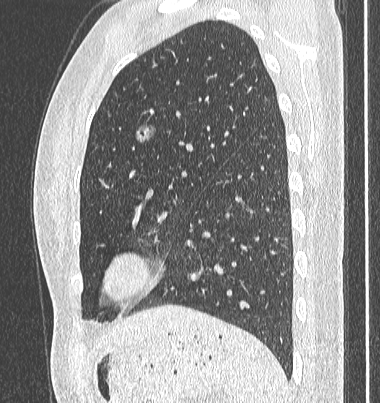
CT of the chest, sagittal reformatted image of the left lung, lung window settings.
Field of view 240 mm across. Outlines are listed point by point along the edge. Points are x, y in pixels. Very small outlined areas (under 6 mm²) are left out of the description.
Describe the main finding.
This plane shows a nodule within the left lung, with aerated lung around it, about 16 by 12 mm. Primary lung cancer should be considered.
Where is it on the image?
Outline: 144,122 154,123 154,135 149,137 148,143 146,144 142,141 137,140 138,126.